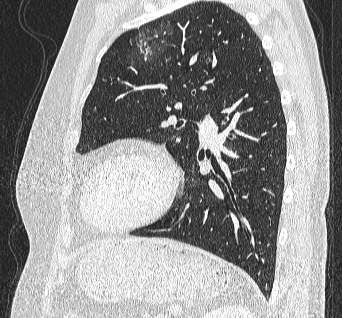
Chest CT, sagittal reformatted image of the left lung, lung window settings.
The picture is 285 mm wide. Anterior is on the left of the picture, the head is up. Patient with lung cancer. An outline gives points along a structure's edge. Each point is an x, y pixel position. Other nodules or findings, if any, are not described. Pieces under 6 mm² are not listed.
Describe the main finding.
A mass is seen within the upper left lung, with aerated lung around it, anteriorly; it measures about 5.3 x 2.8 cm here. In keeping with the known lung cancer.
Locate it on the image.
Outline: 166,18 173,24 171,29 175,35 168,37 169,45 163,48 163,54 156,54 154,61 145,68 129,66 129,59 140,57 135,52 133,38 143,26 156,28 160,20.